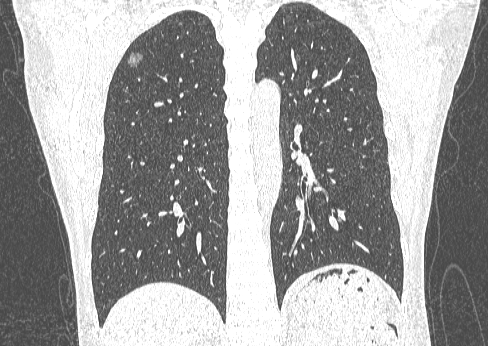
CT of the chest, coronal reformat, lung window (level -700, width 1500 HU).
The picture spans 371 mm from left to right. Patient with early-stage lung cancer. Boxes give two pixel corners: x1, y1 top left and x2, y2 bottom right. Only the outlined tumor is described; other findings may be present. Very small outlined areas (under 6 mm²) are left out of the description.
Description: Nodule in the upper right lung, surrounded by aerated lung, about 1.5 x 1.2 cm in this plane. Its bounding box is x1=127 y1=51 x2=142 y2=66.
Summary: In keeping with the known early-stage lung cancer.